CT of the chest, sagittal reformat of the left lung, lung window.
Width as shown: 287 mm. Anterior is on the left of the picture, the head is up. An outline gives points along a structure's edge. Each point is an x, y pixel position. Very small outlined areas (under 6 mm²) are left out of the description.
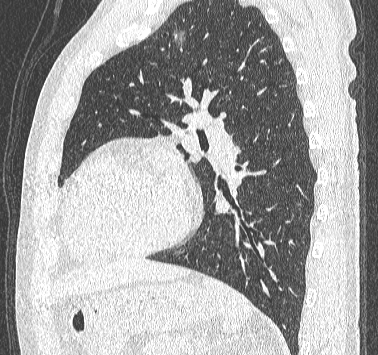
Findings: There is a nodule within the upper left lung, with aerated lung around it, toward the front, measuring about 1.6 x 1.3 cm on this plane. Its outline runs through (173, 30) (185, 30) (186, 32) (186, 40) (184, 41) (183, 45) (179, 46) (179, 48) (177, 48) (173, 40).
IMPRESSION: Suspicious for primary lung cancer.